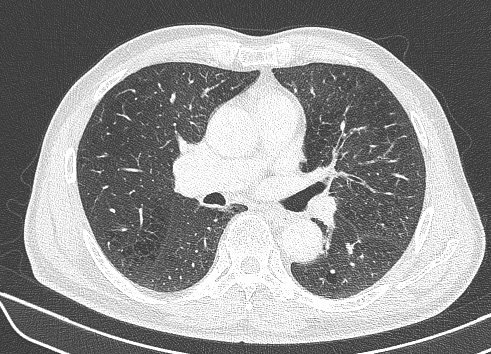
Chest CT, axial image, lung window (level -600, width 1500 HU).
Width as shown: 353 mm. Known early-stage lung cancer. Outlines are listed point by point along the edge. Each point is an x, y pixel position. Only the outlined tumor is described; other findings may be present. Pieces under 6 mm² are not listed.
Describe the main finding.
This slice shows a nodule in the mid left lung, surrounded by aerated lung, toward the back, about 18 x 14 mm. In keeping with the known early-stage lung cancer.
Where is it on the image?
Its outline runs through (356, 240) (360, 240) (365, 244) (365, 251) (363, 253) (365, 254) (366, 257) (363, 260) (360, 259) (359, 257) (350, 255) (347, 252) (346, 244) (355, 243).